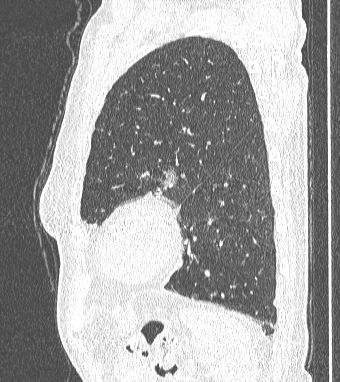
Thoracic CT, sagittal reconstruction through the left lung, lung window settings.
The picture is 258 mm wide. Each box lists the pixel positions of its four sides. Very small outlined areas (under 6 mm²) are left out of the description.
There is a nodule in the mid left lung, surrounded by aerated lung, measuring about 1.9 x 1.4 cm on this plane. Location on the image: left=162, top=167, right=178, bottom=189. Concerning for primary lung cancer.